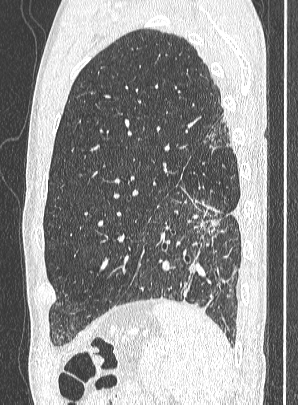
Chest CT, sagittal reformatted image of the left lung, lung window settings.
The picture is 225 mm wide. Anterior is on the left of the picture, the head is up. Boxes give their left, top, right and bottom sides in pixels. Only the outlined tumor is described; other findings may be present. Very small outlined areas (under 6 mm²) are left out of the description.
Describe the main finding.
Two separate areas of tumor are outlined on this plane. The tumor lies in the lower left lung, surrounded by aerated lung, toward the back. Part 1 measures about 16 x 9 mm. Part 2 measures about 10 by 7 mm. Only the margin of the tumor lies in this plane.
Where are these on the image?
Part 1. It lies within left=202, top=217, right=221, bottom=228. Part 2. Its bounding box is left=208, top=207, right=220, bottom=214.